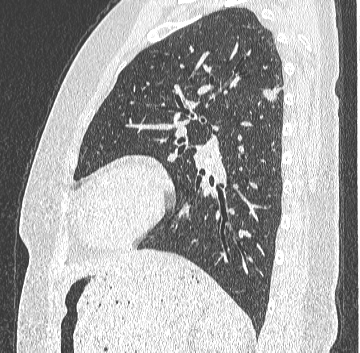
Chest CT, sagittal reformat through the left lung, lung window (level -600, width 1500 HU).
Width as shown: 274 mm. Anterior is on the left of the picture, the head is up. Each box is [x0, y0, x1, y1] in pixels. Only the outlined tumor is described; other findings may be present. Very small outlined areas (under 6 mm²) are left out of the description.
{"findings": "This plane shows a nodule within the upper left lung, with aerated lung around it, posteriorly, about 17 x 14 mm.", "position": "Its bounding box is [262, 86, 280, 102].", "impression": "Suspicious for primary lung cancer."}